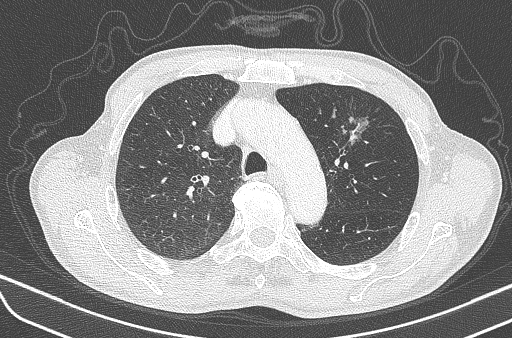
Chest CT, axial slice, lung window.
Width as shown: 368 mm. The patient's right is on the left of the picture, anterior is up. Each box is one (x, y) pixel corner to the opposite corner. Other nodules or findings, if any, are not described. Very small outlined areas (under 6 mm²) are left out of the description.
There is a nodule within the left lung, with aerated lung around it, anteriorly, measuring about 22 x 17 mm on this slice. Position: (344, 116) to (368, 145). Suspicious for primary lung cancer.